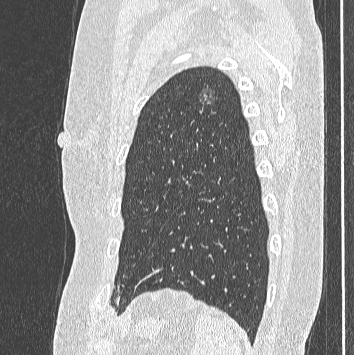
CT of the chest, sagittal reformat of the left lung, lung window.
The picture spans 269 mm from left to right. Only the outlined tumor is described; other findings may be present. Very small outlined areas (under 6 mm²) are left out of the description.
Nodule within the left lung, with aerated lung around it, about 18 by 15 mm in this plane. Concerning for primary lung cancer.